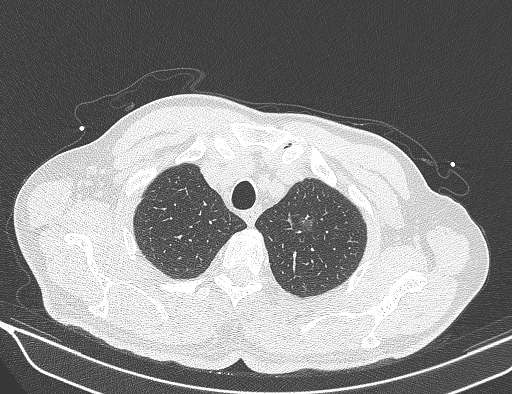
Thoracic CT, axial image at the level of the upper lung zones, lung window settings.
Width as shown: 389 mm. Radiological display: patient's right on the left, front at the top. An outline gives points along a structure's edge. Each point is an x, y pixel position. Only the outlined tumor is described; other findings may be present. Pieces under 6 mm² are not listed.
There is a nodule in the upper left lung, surrounded by aerated lung, measuring about 14 x 12 mm on this slice. Outline: (302, 218) (313, 219) (314, 223) (309, 232) (307, 231) (304, 232) (301, 228) (299, 230) (301, 226) (298, 222). Concerning for primary lung cancer.